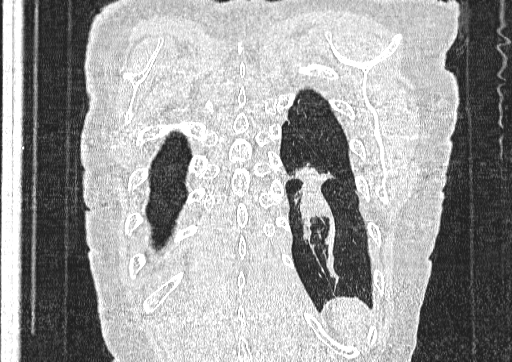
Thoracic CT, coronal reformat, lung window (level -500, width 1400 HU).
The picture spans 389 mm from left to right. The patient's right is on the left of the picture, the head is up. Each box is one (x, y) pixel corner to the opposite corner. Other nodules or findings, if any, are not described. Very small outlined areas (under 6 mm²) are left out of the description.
{"findings": "A solid mass is seen within the left lung, with aerated lung around it; it measures about 46 x 34 mm here.", "position": "It lies within (295, 165) to (330, 220).", "impression": "Suspicious for primary lung cancer."}